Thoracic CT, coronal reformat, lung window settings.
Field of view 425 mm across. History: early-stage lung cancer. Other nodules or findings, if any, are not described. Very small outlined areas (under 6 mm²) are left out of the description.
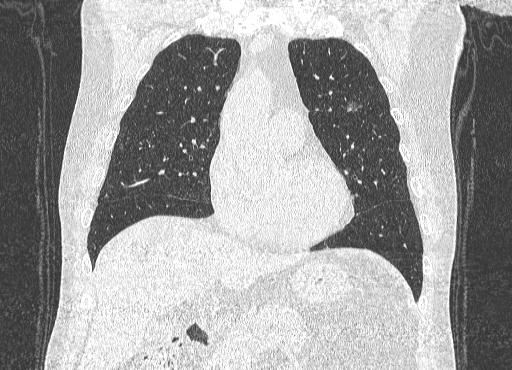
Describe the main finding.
Nodule within the left lung, with aerated lung around it, about 16 x 10 mm in this plane. This is the known early-stage lung cancer.